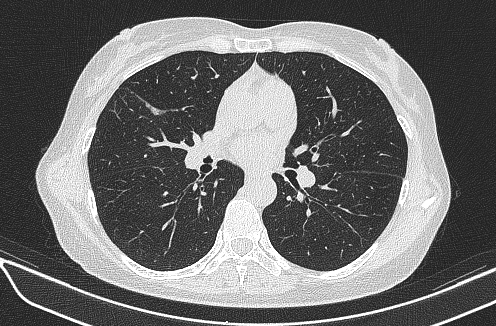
Chest CT, 6 axial slices from top to bottom, lung window (level -500, width 1400 HU).
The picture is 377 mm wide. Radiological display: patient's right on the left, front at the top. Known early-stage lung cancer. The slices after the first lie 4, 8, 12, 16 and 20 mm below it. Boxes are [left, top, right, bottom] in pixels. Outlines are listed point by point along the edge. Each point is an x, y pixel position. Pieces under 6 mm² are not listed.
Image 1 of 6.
There is a lesion in the mid right lung, surrounded by aerated lung, anteriorly, measuring about 18 x 10 mm on this slice. This slice lies near the upper end of the tumor. Its edge follows 148,102 153,107 159,110 164,109 165,113 161,117 154,116 152,113 147,111 144,107 145,104.
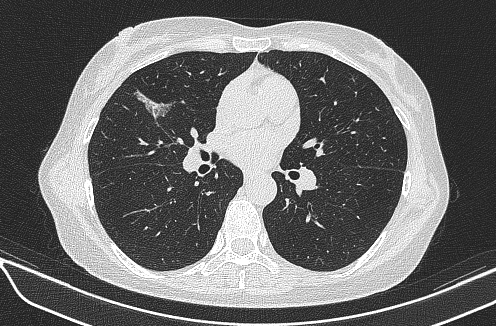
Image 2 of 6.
It measures about 3.1 x 1.7 cm on this slice. Outline: 138,88 140,88 150,99 154,101 159,102 168,101 170,103 169,105 170,110 164,116 162,115 156,118 153,117 152,114 144,107 142,103 138,104 134,100 133,97 136,94 136,90.
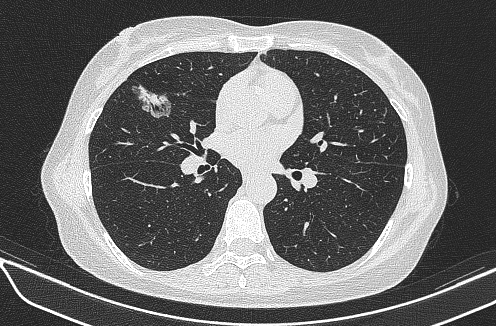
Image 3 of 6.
The mass measures about 36 by 24 mm here. It lies within [130, 84, 173, 119].
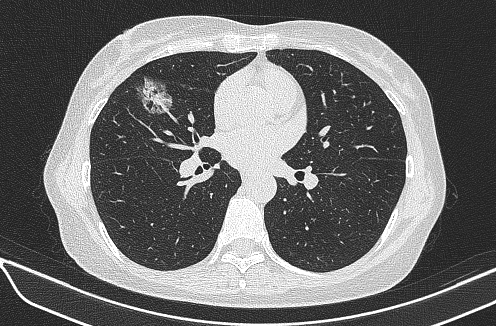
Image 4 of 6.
It measures about 36 x 25 mm on this slice. Its bounding box is [135, 75, 173, 115].
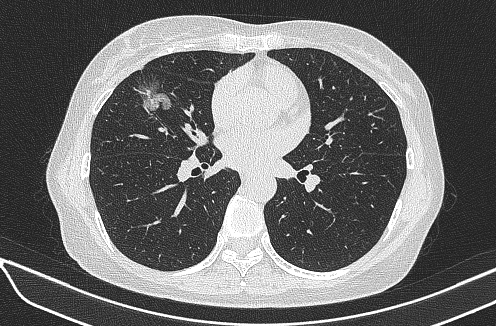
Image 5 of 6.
The mass measures about 33 by 27 mm here. Location on the image: [134, 77, 172, 114].
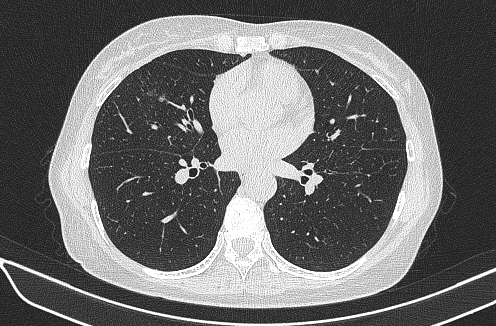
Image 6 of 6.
At this level it is about 22 by 16 mm. This slice lies near the lower end of the tumor. Its edge follows 153,87 156,89 155,91 157,94 164,94 166,96 168,100 168,105 166,107 162,105 155,109 153,107 155,104 154,102 150,104 148,102 148,98 144,99 142,97 142,94 146,90.
IMPRESSION: The mass measures 3.6 x 2.5 cm at its widest and spans 23 mm craniocaudally. In keeping with the known early-stage lung cancer.